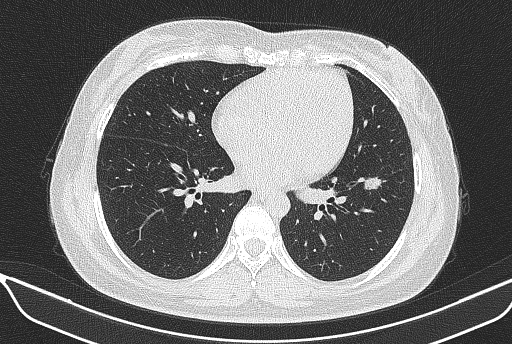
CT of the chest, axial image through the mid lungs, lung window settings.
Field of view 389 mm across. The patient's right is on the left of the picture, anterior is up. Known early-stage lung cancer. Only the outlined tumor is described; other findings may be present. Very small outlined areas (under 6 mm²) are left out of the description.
- Findings: A solid nodule is seen in the mid left lung, surrounded by aerated lung; it measures about 1.6 x 1.3 cm here.
- Impression: In keeping with the known early-stage lung cancer.